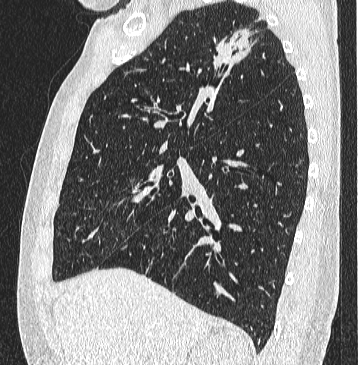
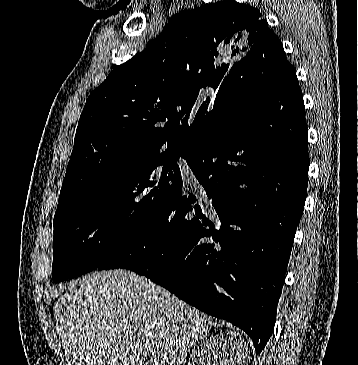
CT of the lungs, sagittal reconstruction through the right lung, lung window, then mediastinal window.
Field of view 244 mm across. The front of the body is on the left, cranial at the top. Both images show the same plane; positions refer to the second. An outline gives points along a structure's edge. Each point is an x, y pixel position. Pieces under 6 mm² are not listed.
Solid nodule in the upper right lung, surrounded by aerated lung, about 39 by 24 mm in this plane. Its outline runs through 239,26 246,26 249,29 255,38 255,46 247,55 242,57 239,64 237,62 233,63 229,77 225,78 222,77 223,71 221,68 215,69 212,59 222,38 226,38 229,34 232,34. Primary lung cancer should be considered.